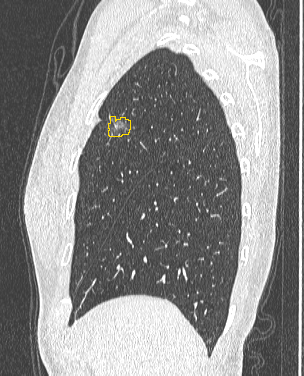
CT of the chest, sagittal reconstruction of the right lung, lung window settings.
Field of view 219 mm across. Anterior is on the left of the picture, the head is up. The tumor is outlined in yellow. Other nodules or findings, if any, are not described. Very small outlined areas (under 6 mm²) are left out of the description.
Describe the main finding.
Nodule within the right lung, with aerated lung around it, about 1.8 x 1.7 cm in this plane. Concerning for primary lung cancer.